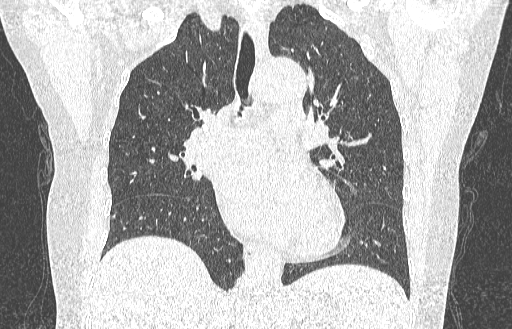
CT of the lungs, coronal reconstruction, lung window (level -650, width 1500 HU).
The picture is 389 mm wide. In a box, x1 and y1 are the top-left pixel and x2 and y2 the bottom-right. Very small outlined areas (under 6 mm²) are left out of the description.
On this image: This plane shows a nodule within the upper left lung, with aerated lung around it, about 8 by 6 mm. Only the margin of the tumor lies in this plane. Location on the image: x1=350 y1=71 x2=357 y2=79.